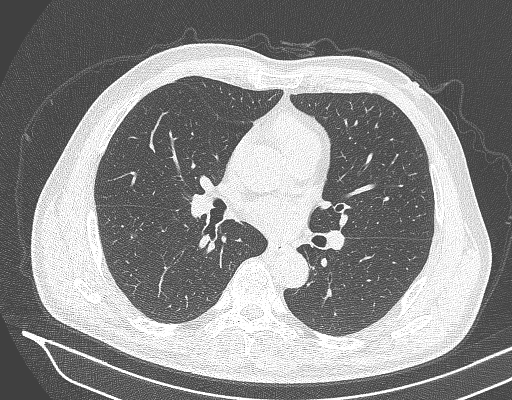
Thoracic CT, transverse slice, lung window.
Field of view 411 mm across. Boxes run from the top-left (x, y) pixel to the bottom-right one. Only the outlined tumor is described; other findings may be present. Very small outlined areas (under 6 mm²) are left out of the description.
There is a nodule within the mid right lung, with aerated lung around it, measuring about 9 by 6 mm on this slice. This slice lies near the lower end of the tumor. It lies within (128, 233) to (135, 240).